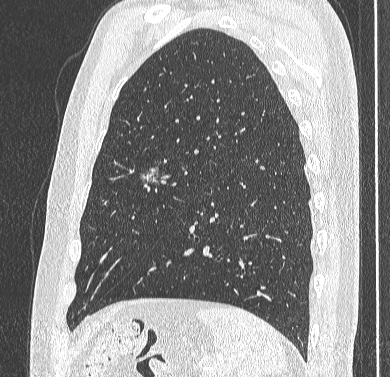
Thoracic CT, sagittal reformatted image through the left lung, lung window.
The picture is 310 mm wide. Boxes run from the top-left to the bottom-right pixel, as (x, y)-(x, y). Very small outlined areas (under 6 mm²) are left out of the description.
Description: This plane shows a nodule in the mid left lung, surrounded by aerated lung, anteriorly, about 2.2 x 1.8 cm. It lies within (141, 166)-(164, 189).
Conclusion: Primary lung cancer should be considered.